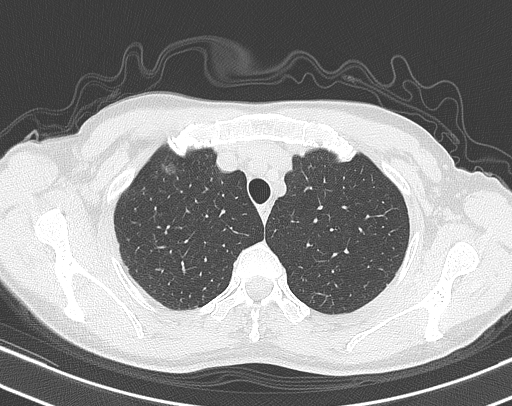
Thoracic CT, 5 axial slices from top to bottom, lung window settings.
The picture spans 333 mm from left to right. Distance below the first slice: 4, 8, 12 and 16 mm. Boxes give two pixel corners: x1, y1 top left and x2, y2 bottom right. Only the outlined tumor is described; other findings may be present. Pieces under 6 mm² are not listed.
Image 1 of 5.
There is a nodule in the upper right lung, surrounded by aerated lung, anteriorly, measuring about 12 x 12 mm on this slice. This slice lies near the upper end of the tumor. Its bounding box is x1=159 y1=160 x2=175 y2=176.
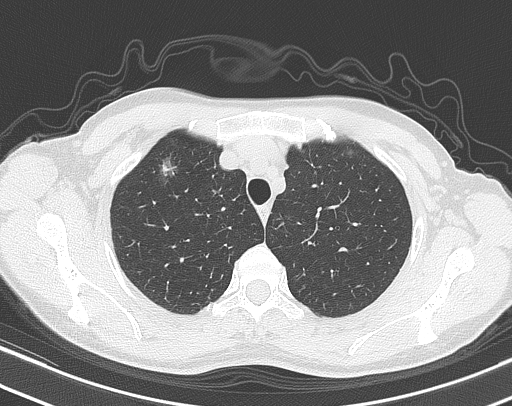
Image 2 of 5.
At this level it is about 2.1 x 1.8 cm. It lies within x1=153 y1=155 x2=179 y2=185.
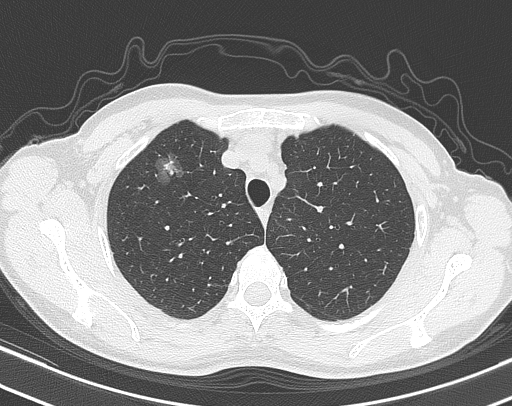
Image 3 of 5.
It measures about 2.3 x 1.9 cm on this slice. It lies within x1=154 y1=153 x2=182 y2=187.
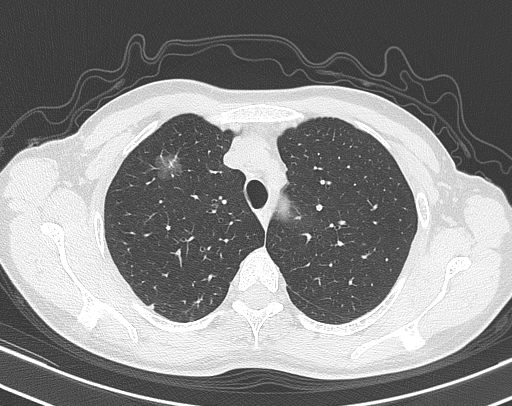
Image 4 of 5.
At this level it is about 20 by 18 mm. It lies within x1=155 y1=153 x2=180 y2=182.
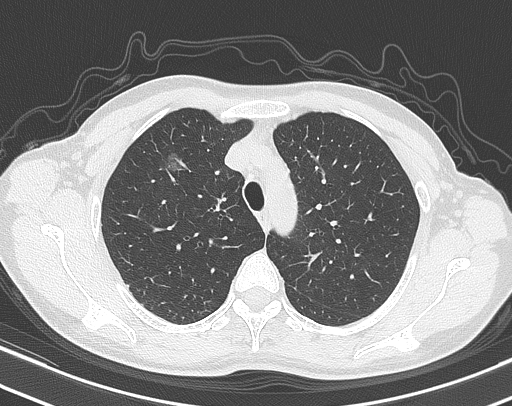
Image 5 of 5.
The nodule measures about 1.7 x 1.5 cm here. It lies within x1=160 y1=153 x2=184 y2=175.
Summary: The nodule measures 2.3 x 1.9 cm at its widest and spans 23 mm craniocaudally. Concerning for primary lung cancer.